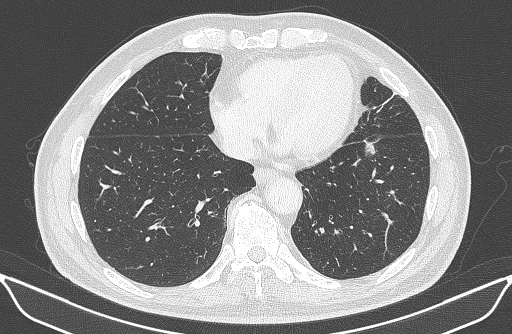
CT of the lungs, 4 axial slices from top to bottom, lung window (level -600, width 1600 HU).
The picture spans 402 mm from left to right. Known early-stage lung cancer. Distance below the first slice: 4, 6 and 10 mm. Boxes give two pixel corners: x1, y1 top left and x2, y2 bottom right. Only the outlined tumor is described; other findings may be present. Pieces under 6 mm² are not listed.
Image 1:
There is a nodule within the lower left lung, with aerated lung around it, measuring about 14 by 10 mm on this slice. Its bounding box is x1=364 y1=140 x2=375 y2=156.
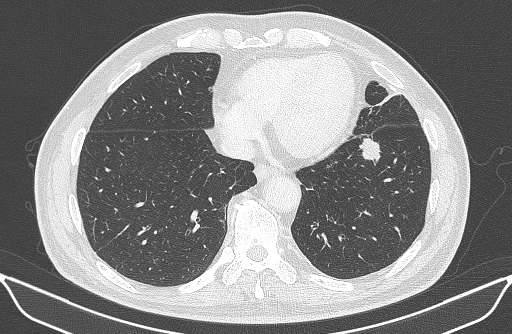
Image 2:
It measures about 20 by 16 mm on this slice. Its bounding box is x1=359 y1=138 x2=380 y2=161.
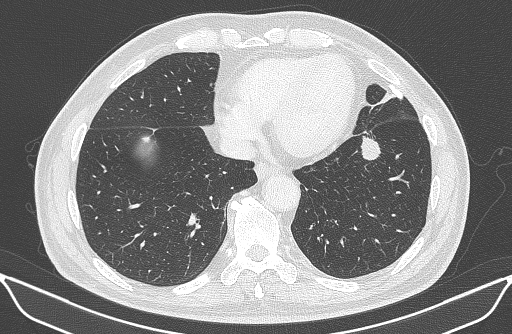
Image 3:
At this level it is about 21 by 16 mm. Its bounding box is x1=360 y1=135 x2=380 y2=160.
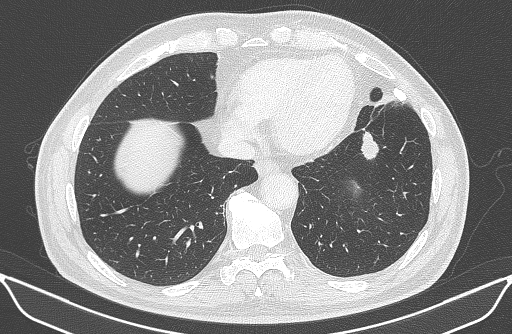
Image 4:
The solid nodule measures about 22 x 13 mm here. Position: x1=362 y1=132 x2=378 y2=159.
Summary: The solid nodule measures 20 x 16 mm at its widest and spans 16 mm craniocaudally. This is the known early-stage lung cancer.